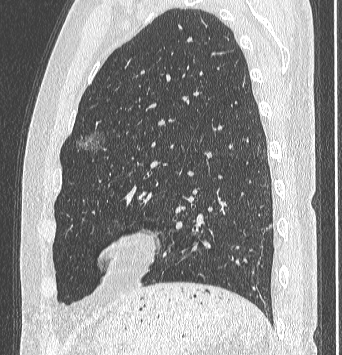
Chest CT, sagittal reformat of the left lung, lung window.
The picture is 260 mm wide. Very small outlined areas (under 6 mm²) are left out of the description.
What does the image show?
A pure ground-glass nodule is seen in the mid left lung, surrounded by aerated lung, toward the front; it measures about 26 by 18 mm here. Concerning for primary lung cancer.